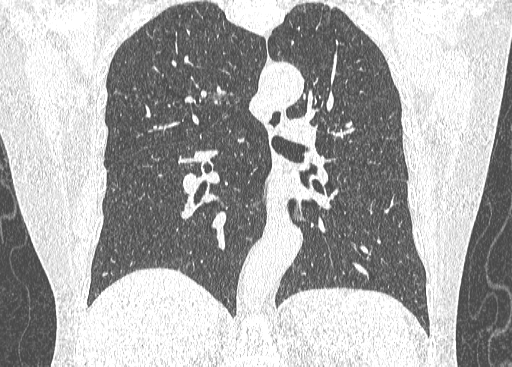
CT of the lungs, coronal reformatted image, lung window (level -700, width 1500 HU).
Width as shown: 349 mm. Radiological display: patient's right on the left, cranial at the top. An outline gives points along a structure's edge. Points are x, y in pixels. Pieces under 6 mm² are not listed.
On this image: A nodule is seen within the upper right lung; it measures about 14 by 9 mm here. This plane passes near the tumor's edge. Its edge follows (219, 89) (222, 89) (223, 91) (227, 92) (230, 98) (229, 102) (224, 102) (218, 97) (211, 96) (212, 92) (218, 91).